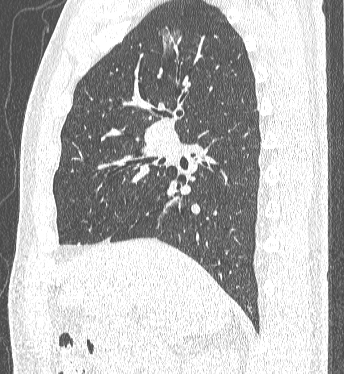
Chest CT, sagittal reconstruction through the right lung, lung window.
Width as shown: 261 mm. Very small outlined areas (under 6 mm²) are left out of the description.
This plane shows a nodule in the upper right lung, surrounded by aerated lung, about 2.3 x 1.8 cm. Concerning for primary lung cancer.